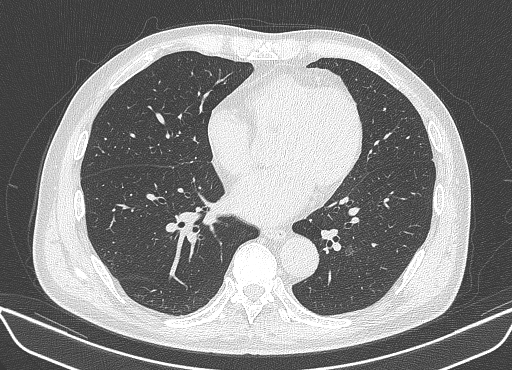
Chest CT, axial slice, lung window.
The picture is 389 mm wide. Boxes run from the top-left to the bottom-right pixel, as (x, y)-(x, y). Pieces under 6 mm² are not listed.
This slice shows a nodule in the lower left lung, surrounded by aerated lung, posteriorly, about 1.4 x 1.2 cm. Its bounding box is (344, 242)-(359, 258). Suspicious for primary lung cancer.